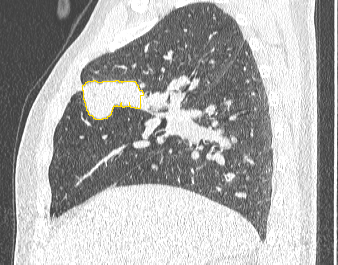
Thoracic CT, sagittal reconstruction of the right lung, lung window.
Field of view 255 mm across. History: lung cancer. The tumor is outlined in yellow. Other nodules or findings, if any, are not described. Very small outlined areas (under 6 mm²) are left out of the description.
Findings: Solid mass within the mid right lung, with aerated lung around it, toward the front, about 46 by 36 mm in this plane.
Conclusion: In keeping with the known lung cancer.